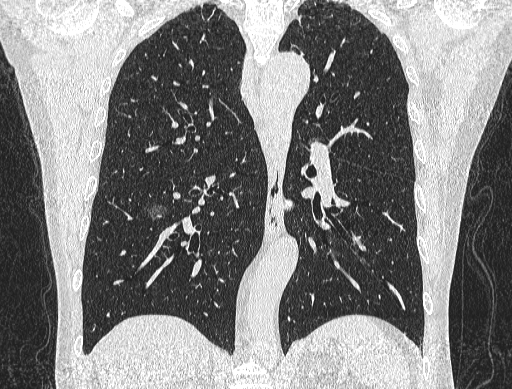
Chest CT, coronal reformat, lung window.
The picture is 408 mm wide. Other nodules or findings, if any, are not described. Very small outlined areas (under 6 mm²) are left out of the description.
A nodule is seen in the right lung, surrounded by aerated lung; it measures about 15 by 14 mm here. Suspicious for primary lung cancer.